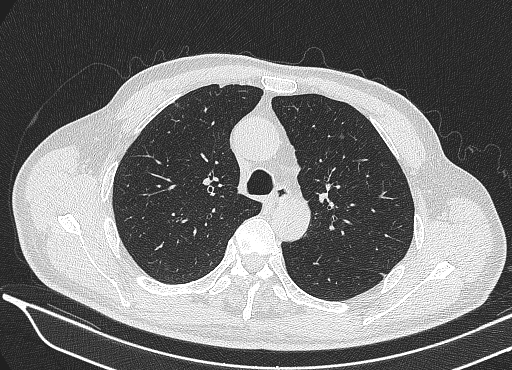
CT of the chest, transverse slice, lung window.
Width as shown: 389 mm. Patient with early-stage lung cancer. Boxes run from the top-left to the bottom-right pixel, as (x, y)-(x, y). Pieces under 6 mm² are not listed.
FINDINGS: There is a nodule within the right lung, toward the front, measuring about 11 x 8 mm on this slice. Location on the image: (173, 100)-(183, 112).
Impression: This is the known early-stage lung cancer.